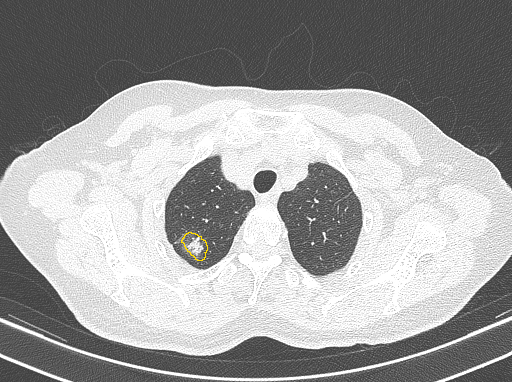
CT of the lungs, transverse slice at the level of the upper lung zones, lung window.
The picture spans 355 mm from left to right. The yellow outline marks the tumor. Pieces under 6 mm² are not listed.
Findings: A lesion is seen within the upper right lung, with aerated lung around it, posteriorly; it measures about 21 by 13 mm here. This slice lies near the upper end of the tumor.